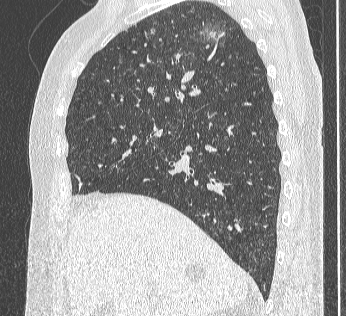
Chest CT, sagittal reconstruction of the right lung, lung window settings.
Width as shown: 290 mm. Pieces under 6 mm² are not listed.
On this image: A nodule is seen in the upper right lung, surrounded by aerated lung, toward the back; it measures about 2.8 x 2.7 cm here.
Summary: Primary lung cancer should be considered.